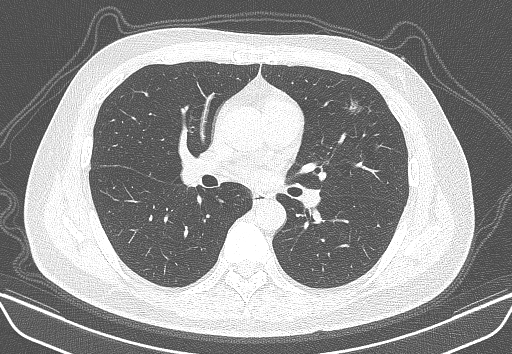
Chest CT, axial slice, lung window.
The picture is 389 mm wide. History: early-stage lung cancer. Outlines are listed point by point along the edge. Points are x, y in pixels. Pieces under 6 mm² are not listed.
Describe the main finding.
There is a nodule within the mid left lung, with aerated lung around it, anteriorly, measuring about 1.4 x 1.4 cm on this slice. This is the known early-stage lung cancer.
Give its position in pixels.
Its edge follows 355,100 362,107 362,110 361,109 357,114 354,113 351,116 347,111 348,107 346,104 348,102 350,103.